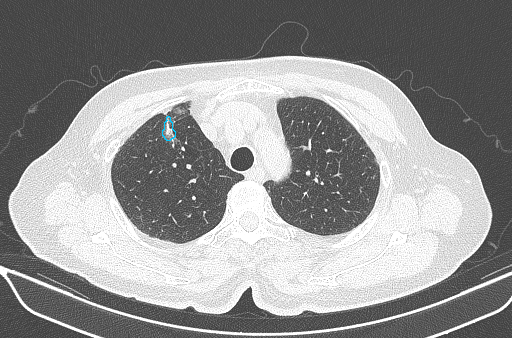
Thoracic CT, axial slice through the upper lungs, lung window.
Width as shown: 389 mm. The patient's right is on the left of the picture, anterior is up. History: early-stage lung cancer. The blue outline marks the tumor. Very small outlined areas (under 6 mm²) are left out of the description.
FINDINGS: This slice shows a nodule within the upper right lung, with aerated lung around it, toward the front, about 18 by 9 mm. This slice lies near the upper end of the tumor.